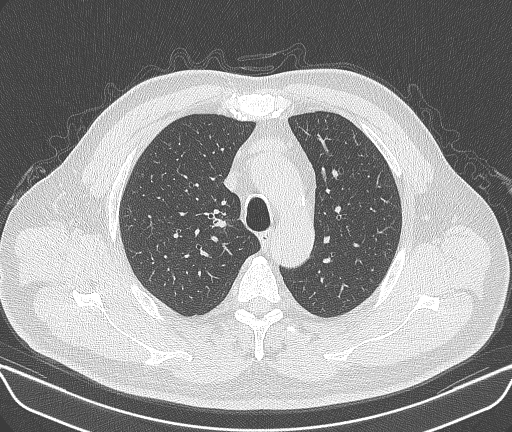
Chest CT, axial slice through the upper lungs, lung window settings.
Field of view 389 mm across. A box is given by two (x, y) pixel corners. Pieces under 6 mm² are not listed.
- Findings: A nodule is seen within the upper right lung; it measures about 13 x 9 mm here.
- Position: (212, 218)-(228, 228).
- Impression: Concerning for primary lung cancer.